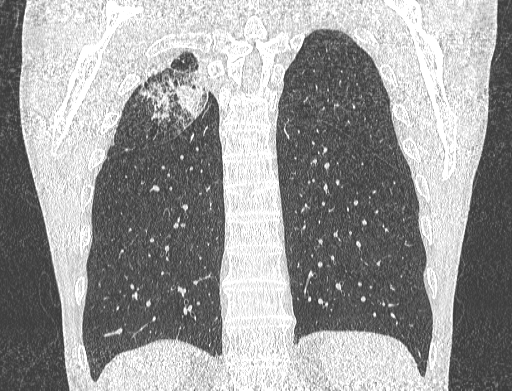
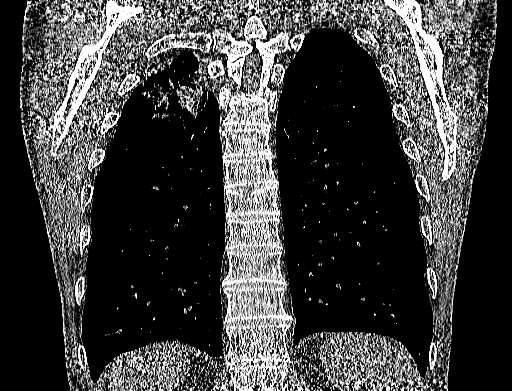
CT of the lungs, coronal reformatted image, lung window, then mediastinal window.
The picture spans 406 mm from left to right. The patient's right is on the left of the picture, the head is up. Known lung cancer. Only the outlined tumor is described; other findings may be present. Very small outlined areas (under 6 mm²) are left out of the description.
There is a mass in the upper right lung, measuring about 49 x 42 mm on this plane. This is the known lung cancer.